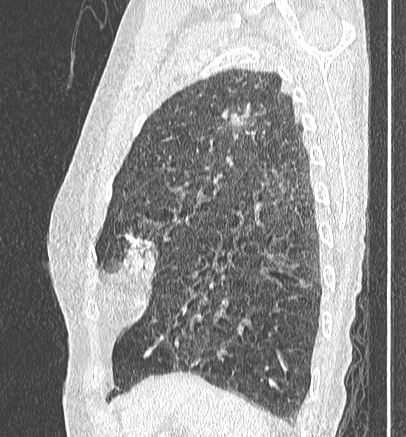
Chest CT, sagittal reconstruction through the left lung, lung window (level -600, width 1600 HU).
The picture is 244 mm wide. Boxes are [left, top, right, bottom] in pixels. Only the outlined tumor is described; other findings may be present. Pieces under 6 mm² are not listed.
FINDINGS: This plane shows a lesion in the left lung, surrounded by aerated lung, about 2.3 x 2.2 cm. It lies within [223, 101, 256, 135].
Impression: Concerning for primary lung cancer.